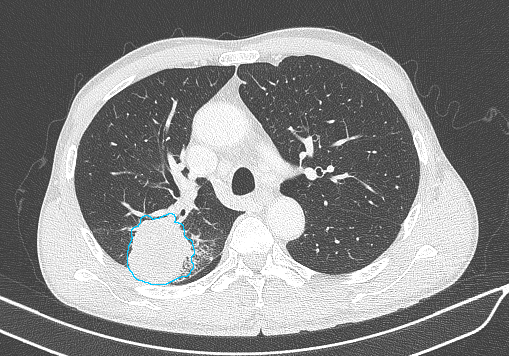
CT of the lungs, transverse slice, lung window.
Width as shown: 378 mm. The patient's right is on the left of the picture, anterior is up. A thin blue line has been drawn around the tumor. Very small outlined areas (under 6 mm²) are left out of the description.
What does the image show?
Solid mass within the right lung, toward the back, about 55 x 53 mm in this plane. Primary lung cancer should be considered.